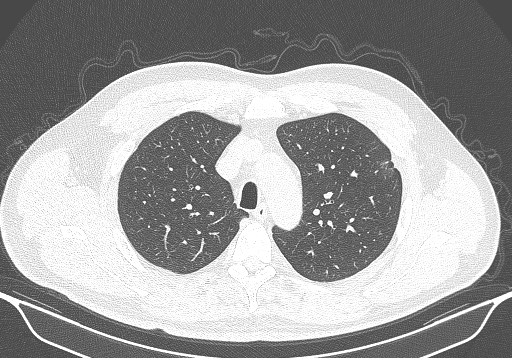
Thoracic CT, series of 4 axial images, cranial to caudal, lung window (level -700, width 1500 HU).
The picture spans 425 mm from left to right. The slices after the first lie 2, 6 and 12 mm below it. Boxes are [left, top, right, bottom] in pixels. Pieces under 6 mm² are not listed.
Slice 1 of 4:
A nodule is seen in the upper left lung, surrounded by aerated lung; it measures about 9 by 7 mm here. Position: [381, 160, 388, 170].
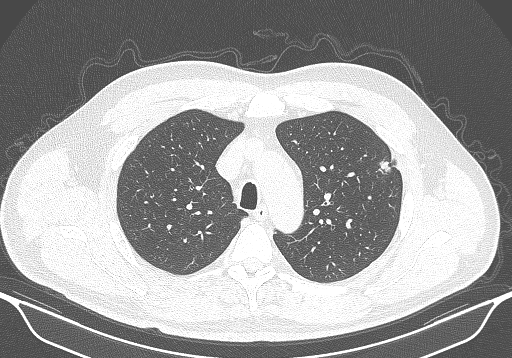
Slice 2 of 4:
At this level it is about 13 by 10 mm. It lies within [379, 160, 390, 174].
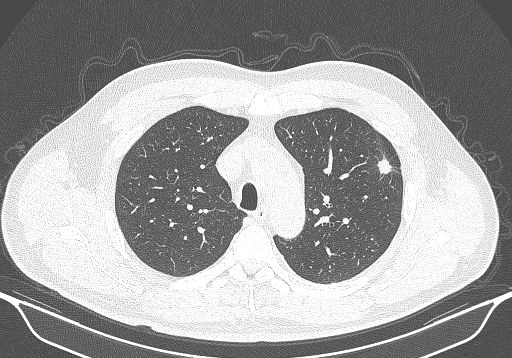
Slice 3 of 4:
It measures about 1.4 x 1.4 cm on this slice. It lies within [377, 159, 391, 174].
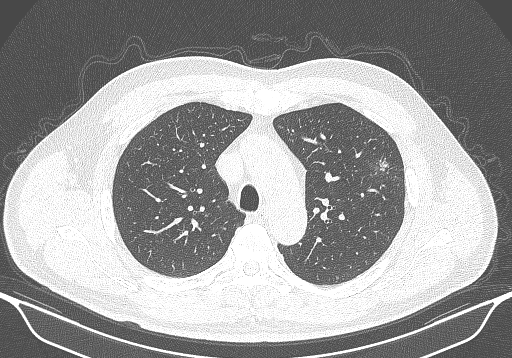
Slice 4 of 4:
It measures about 11 x 8 mm on this slice. Location on the image: [377, 162, 389, 171].
Conclusion: Solid nodule measuring 14 by 14 mm on its widest slice and 16 mm from top to bottom, volume about 1.3 mL. Concerning for primary lung cancer.